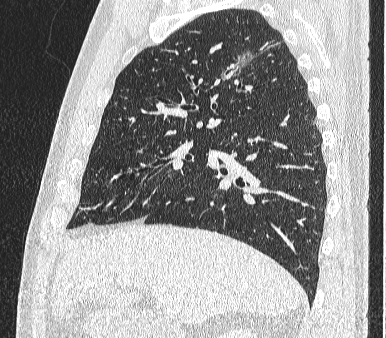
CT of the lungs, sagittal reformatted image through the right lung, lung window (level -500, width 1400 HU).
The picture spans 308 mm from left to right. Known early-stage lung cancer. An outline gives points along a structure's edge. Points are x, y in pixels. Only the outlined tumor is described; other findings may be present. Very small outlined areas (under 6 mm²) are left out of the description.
There is a mass within the upper right lung, with aerated lung around it, measuring about 32 by 14 mm on this plane. Outline: (242, 51) (252, 55) (252, 60) (249, 60) (247, 65) (244, 65) (242, 69) (237, 69) (234, 73) (230, 73) (226, 80) (222, 80) (221, 71) (224, 70) (228, 64) (232, 64) (234, 62) (234, 54) (235, 56) (238, 56) (242, 53). This is the known early-stage lung cancer.